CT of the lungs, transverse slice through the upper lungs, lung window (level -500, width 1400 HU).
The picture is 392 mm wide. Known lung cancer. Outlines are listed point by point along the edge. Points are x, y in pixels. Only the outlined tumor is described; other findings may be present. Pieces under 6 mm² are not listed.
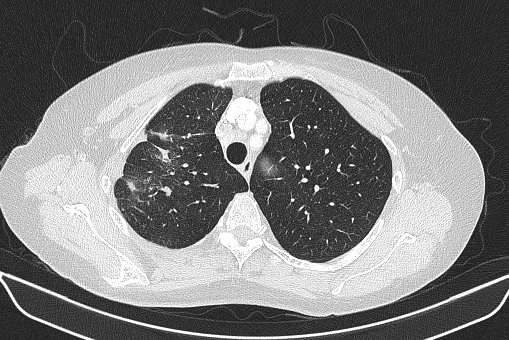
The outlined tumor is cut in two separate parts on this slice. The tumor lies in the upper right lung, surrounded by aerated lung. Part 1 measures about 1.6 x 1.2 cm. Part 2 measures about 4 x 3 mm. This slice lies near the upper end of the tumor. Part 1. Its outline runs through 164,144 167,144 170,146 175,156 174,161 168,164 163,163 160,156 160,148. Part 2. Its edge follows 162,139 165,139 165,141 162,141.